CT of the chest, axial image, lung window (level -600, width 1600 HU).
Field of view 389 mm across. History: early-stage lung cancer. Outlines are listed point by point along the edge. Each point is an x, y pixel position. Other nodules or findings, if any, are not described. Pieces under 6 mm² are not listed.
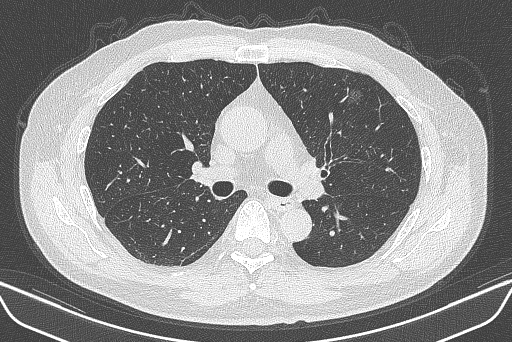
There is a nodule within the mid left lung, with aerated lung around it, toward the front, measuring about 15 by 12 mm on this slice. Outline: 352,89 359,92 361,91 364,94 363,97 357,99 358,101 353,106 349,104 348,100 349,95 347,93 349,90. This is the known early-stage lung cancer.